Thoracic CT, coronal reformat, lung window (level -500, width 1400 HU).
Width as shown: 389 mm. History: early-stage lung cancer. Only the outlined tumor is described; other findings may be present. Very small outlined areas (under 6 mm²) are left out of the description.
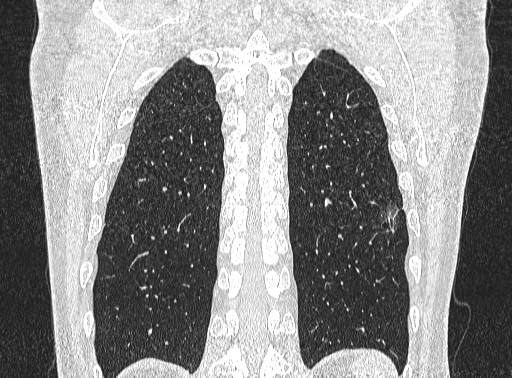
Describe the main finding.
There is a nodule within the left lung, with aerated lung around it, measuring about 2.4 x 1.7 cm on this plane. This is the known early-stage lung cancer.